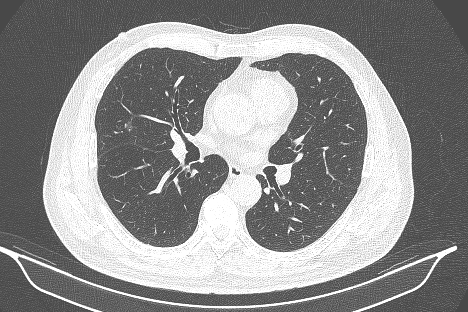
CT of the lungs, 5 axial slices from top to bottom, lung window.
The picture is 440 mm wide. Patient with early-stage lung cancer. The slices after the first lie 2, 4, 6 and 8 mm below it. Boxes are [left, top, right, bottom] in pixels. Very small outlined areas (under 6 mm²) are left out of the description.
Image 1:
A ground-glass nodule is seen in the mid right lung, surrounded by aerated lung; it measures about 11 x 10 mm here. Location on the image: [126, 122, 134, 132].
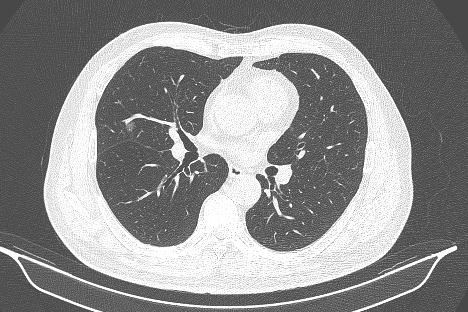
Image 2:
At this level it is about 13 x 12 mm. Location on the image: [125, 121, 136, 132].
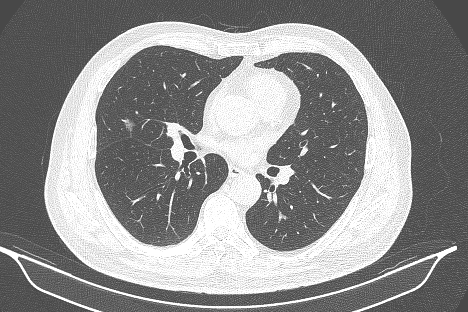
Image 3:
It measures about 1.4 x 1.1 cm on this slice. Location on the image: [124, 121, 136, 132].
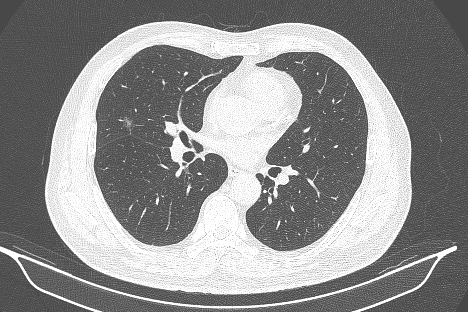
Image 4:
At this level it is about 12 x 11 mm. Location on the image: [123, 120, 134, 130].
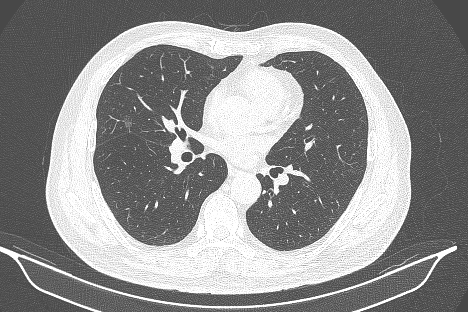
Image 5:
At this level it is about 1.0 x 1.0 cm. It lies within [124, 121, 133, 129].
Summary: The pure ground-glass nodule measures 14 by 11 mm at its widest and spans 14 mm craniocaudally. In keeping with the known early-stage lung cancer.